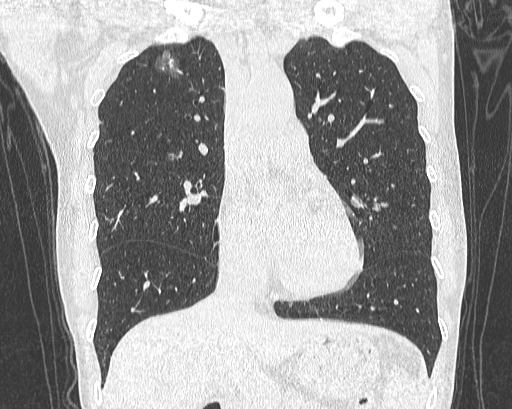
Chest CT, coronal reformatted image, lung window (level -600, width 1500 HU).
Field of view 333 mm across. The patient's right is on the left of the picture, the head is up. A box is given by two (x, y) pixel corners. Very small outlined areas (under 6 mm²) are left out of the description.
This plane shows a nodule within the upper right lung, with aerated lung around it, about 23 x 18 mm. It lies within (156, 46)-(183, 77). Suspicious for primary lung cancer.